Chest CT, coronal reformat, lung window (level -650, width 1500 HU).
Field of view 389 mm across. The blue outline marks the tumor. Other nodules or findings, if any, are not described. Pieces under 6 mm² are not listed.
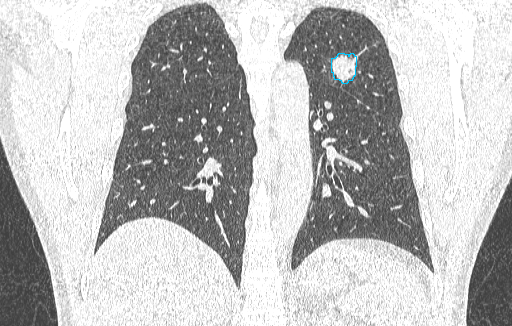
There is a solid lesion within the upper left lung, with aerated lung around it, measuring about 2.3 x 2.1 cm on this plane. Primary lung cancer should be considered.